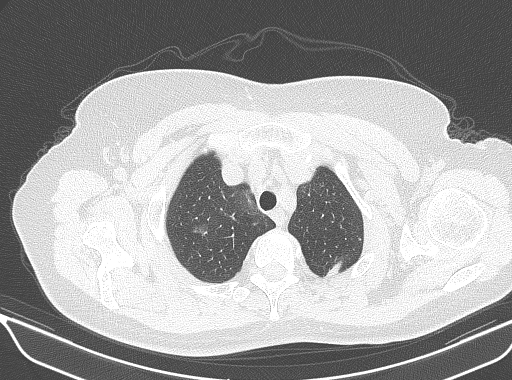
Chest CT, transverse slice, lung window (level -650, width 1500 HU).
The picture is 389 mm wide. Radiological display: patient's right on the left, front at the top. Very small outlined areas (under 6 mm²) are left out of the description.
A nodule is seen within the upper right lung, with aerated lung around it; it measures about 15 by 13 mm here. Concerning for primary lung cancer.